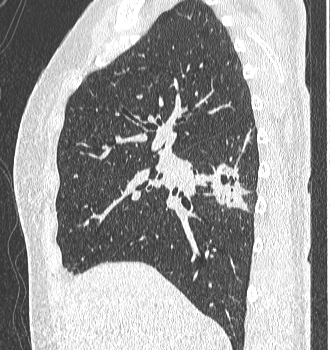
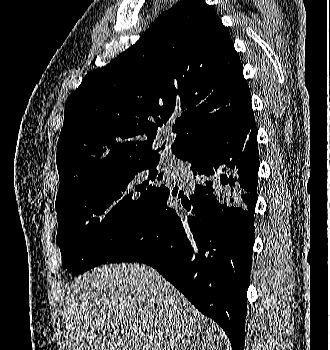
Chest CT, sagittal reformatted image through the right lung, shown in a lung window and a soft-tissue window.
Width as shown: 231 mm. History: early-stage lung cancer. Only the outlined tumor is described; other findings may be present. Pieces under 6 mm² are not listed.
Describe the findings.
A nodule is seen in the mid right lung, surrounded by aerated lung, toward the back; it measures about 3.2 x 2.6 cm here. This is the known early-stage lung cancer.